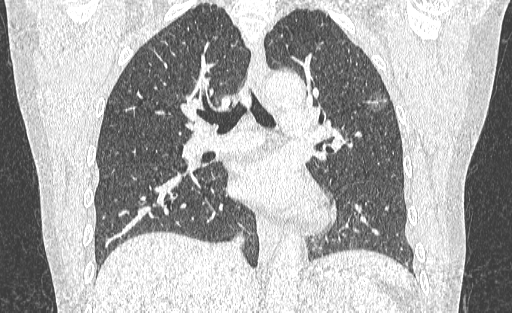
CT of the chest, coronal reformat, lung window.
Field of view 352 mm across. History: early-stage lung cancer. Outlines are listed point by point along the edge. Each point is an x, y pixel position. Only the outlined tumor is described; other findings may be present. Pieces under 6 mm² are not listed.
- Findings: A nodule is seen within the left lung, with aerated lung around it; it measures about 1.8 x 1.3 cm here.
- Position: Its edge follows 377,89 380,90 381,95 383,93 384,95 386,95 386,107 378,114 375,114 373,111 369,110 368,105 372,93 374,92 374,90.
- Impression: In keeping with the known early-stage lung cancer.